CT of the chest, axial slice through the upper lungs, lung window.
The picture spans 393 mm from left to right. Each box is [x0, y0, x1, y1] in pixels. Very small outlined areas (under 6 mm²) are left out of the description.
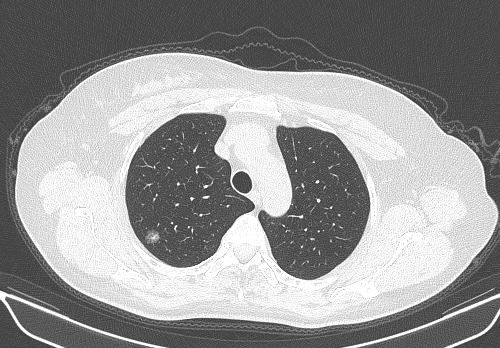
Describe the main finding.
A nodule is seen in the upper right lung, surrounded by aerated lung, toward the back; it measures about 14 by 13 mm here. Concerning for primary lung cancer.
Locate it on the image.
Location on the image: [144, 229, 160, 244].